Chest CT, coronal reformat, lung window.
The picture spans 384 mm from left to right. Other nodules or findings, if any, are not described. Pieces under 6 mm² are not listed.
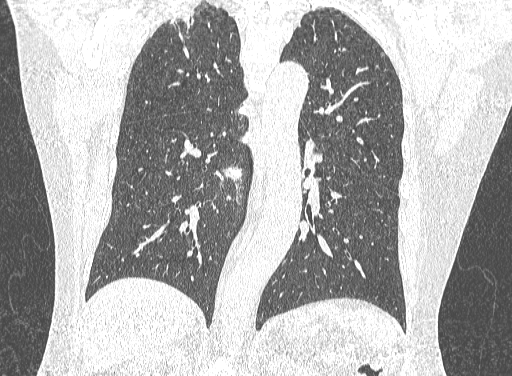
- Findings: A lesion is seen in the upper right lung; it measures about 3.0 x 2.0 cm here.
- Impression: Concerning for primary lung cancer.